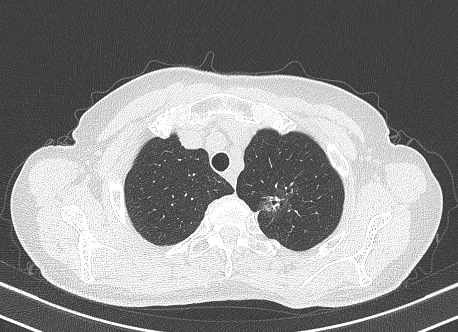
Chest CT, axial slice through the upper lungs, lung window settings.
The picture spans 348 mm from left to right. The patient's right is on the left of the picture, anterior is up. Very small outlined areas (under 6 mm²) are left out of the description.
There is a mass in the upper left lung, measuring about 3.5 x 3.0 cm on this slice. Primary lung cancer should be considered.